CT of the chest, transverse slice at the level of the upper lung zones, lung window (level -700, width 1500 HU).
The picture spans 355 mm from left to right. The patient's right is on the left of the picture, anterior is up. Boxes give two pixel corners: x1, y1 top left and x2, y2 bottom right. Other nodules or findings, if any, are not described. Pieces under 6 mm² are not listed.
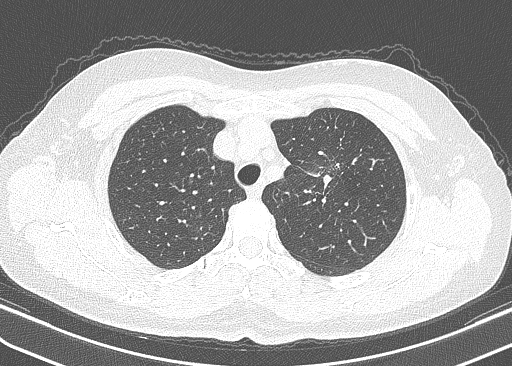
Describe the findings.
This slice shows a nodule in the upper left lung, surrounded by aerated lung, about 6 x 4 mm. The tumor is larger on the slices above.
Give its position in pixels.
Location on the image: x1=324 y1=175 x2=332 y2=179.